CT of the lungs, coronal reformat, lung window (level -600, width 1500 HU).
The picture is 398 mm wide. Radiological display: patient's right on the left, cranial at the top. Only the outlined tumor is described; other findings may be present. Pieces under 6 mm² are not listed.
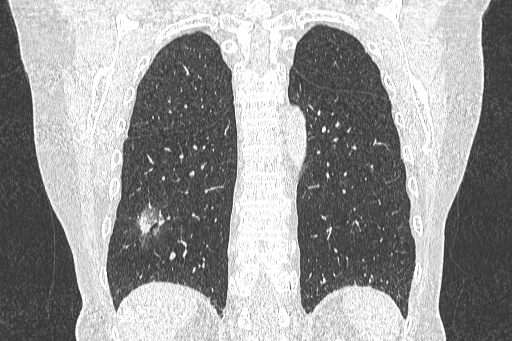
Description: This plane shows a nodule within the lower right lung, with aerated lung around it, about 26 by 23 mm.
Conclusion: Primary lung cancer should be considered.